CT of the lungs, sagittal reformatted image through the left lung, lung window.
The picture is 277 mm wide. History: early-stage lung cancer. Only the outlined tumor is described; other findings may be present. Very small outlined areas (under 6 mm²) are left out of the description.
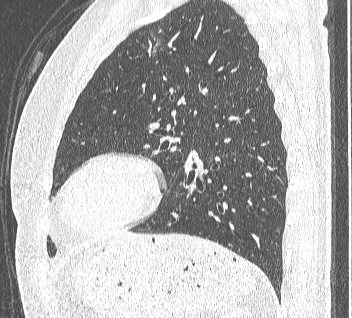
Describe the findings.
A nodule is seen within the upper left lung, with aerated lung around it, anteriorly; it measures about 20 x 15 mm here. In keeping with the known early-stage lung cancer.